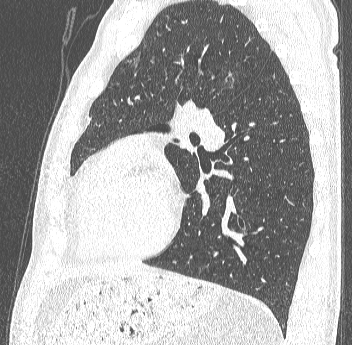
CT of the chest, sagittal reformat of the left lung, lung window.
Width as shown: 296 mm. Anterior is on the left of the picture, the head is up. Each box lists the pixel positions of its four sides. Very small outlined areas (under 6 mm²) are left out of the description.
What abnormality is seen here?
A nodule is seen within the upper left lung, with aerated lung around it; it measures about 1.4 x 1.0 cm here. This plane passes near the tumor's edge.
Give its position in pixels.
It lies within left=223, top=71, right=234, bottom=87.